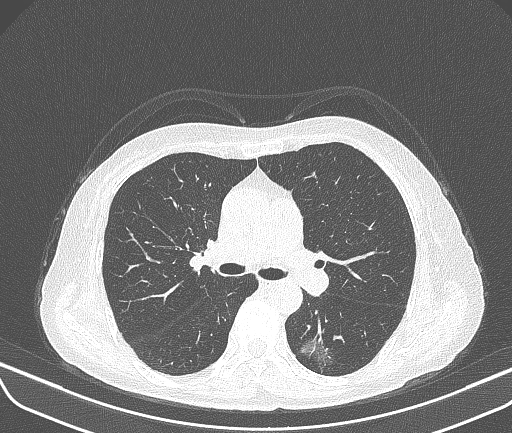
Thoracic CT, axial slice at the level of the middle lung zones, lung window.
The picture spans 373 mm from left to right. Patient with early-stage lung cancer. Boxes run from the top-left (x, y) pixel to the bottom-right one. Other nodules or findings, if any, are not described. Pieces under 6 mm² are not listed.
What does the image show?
There is a nodule within the mid left lung, posteriorly, measuring about 2.3 x 1.6 cm on this slice. This is the known early-stage lung cancer.
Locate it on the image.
Position: (301, 340) to (331, 363).